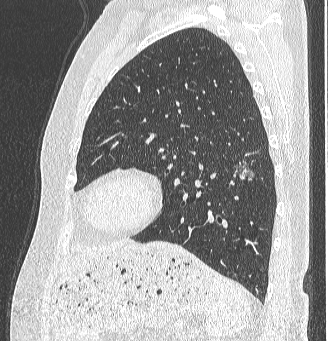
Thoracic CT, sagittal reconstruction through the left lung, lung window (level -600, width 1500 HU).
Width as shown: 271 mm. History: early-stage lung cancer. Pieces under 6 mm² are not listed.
On this image: Nodule within the left lung, with aerated lung around it, posteriorly, about 2.2 x 2.1 cm in this plane.
Conclusion: This is the known early-stage lung cancer.